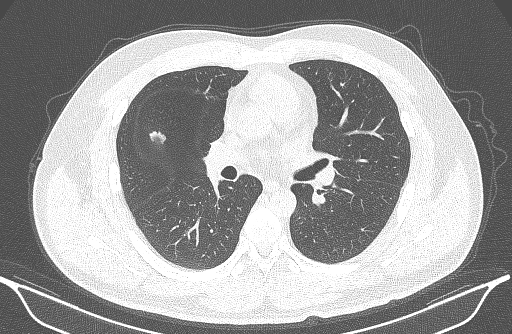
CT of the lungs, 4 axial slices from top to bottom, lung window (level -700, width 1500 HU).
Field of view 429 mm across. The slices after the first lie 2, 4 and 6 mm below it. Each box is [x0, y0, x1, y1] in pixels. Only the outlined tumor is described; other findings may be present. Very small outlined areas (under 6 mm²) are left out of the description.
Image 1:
There is a nodule in the mid right lung, surrounded by aerated lung, measuring about 1.6 x 1.1 cm on this slice.
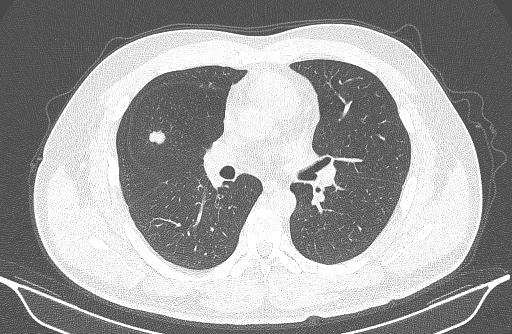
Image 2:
The solid nodule measures about 15 x 13 mm here. Its bounding box is [149, 131, 165, 144].
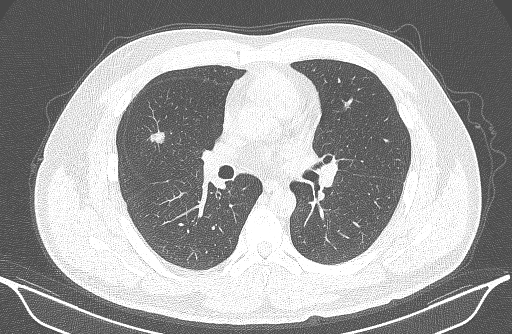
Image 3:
It measures about 15 x 12 mm on this slice. Its bounding box is [149, 131, 165, 144].
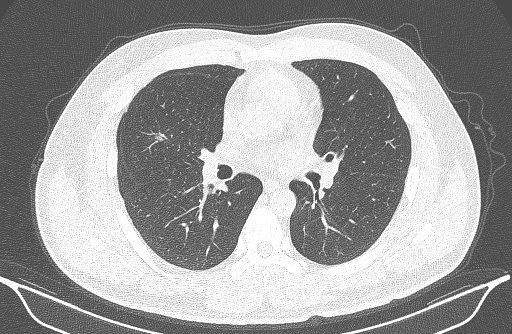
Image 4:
At this level it is about 11 by 8 mm. Its bounding box is [151, 134, 163, 142].
IMPRESSION: Solid nodule measuring 15 x 13 mm on its widest slice and 11 mm from top to bottom, volume about 0.93 mL. Concerning for primary lung cancer.